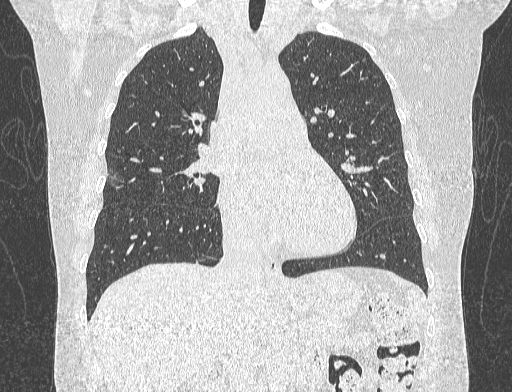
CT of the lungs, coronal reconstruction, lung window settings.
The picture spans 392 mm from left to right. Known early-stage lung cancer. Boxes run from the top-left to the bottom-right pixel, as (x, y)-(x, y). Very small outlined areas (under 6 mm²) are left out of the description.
On this image: Nodule in the mid right lung, about 1.4 x 1.2 cm in this plane. Position: (108, 168)-(119, 182).
Summary: This is the known early-stage lung cancer.